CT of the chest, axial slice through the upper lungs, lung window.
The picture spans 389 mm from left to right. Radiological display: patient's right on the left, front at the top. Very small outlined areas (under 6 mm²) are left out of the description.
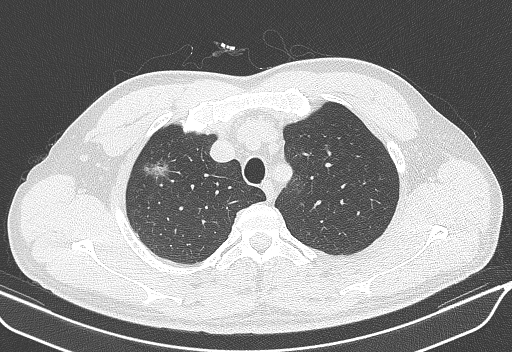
Description: This slice shows a nodule in the upper right lung, surrounded by aerated lung, about 21 x 18 mm.
Conclusion: Suspicious for primary lung cancer.